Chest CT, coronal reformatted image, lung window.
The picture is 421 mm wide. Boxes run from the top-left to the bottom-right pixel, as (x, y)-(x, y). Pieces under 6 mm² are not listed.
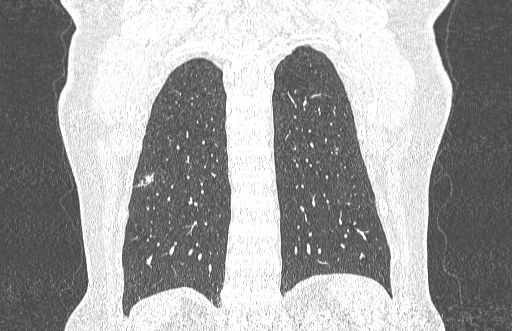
Description: There is a nodule in the right lung, surrounded by aerated lung, measuring about 1.4 x 1.0 cm on this plane. It lies within (141, 173)-(152, 188).
IMPRESSION: Concerning for primary lung cancer.